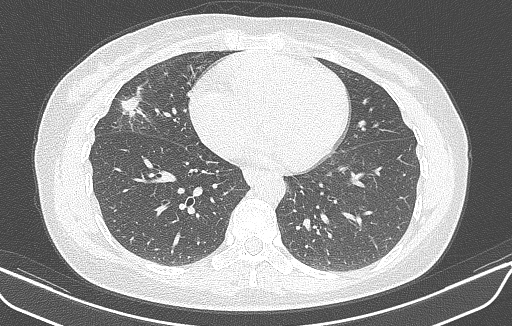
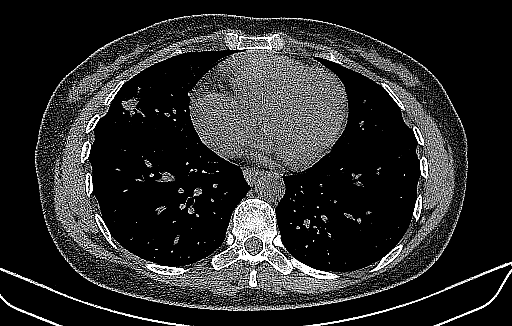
Chest CT, axial slice, shown in a lung window and a soft-tissue window.
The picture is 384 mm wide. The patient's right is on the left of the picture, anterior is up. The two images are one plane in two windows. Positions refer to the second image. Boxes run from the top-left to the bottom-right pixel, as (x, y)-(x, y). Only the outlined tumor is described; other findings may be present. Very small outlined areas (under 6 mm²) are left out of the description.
A solid nodule is seen in the lower right lung, surrounded by aerated lung, anteriorly; it measures about 17 x 15 mm here. Location on the image: (120, 95)-(139, 115). Suspicious for primary lung cancer.